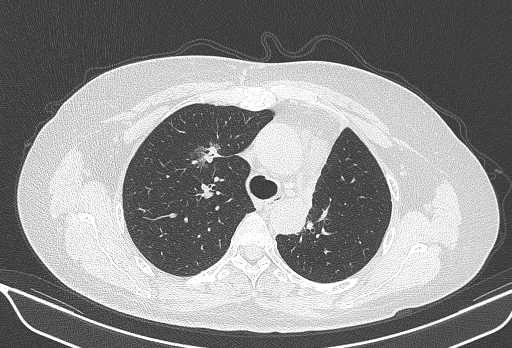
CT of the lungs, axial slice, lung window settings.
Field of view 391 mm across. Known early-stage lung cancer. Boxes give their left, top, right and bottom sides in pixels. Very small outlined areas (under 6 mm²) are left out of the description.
This slice shows a nodule in the upper right lung, anteriorly, about 26 by 19 mm. Its bounding box is left=188, top=141, right=219, bottom=168. In keeping with the known early-stage lung cancer.